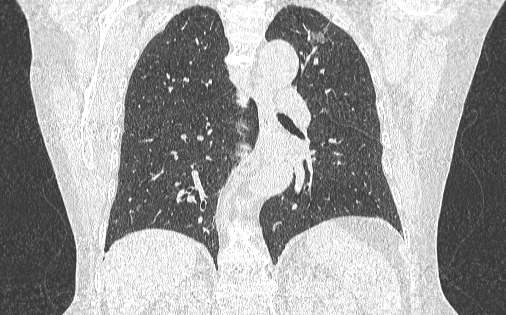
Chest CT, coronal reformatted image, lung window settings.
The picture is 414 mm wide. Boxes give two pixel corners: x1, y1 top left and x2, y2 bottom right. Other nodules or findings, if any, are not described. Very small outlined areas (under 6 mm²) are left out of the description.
On this image: This plane shows a nodule in the upper left lung, surrounded by aerated lung, about 1.9 x 1.4 cm. Location on the image: x1=309 y1=31 x2=330 y2=47.
Summary: Primary lung cancer should be considered.